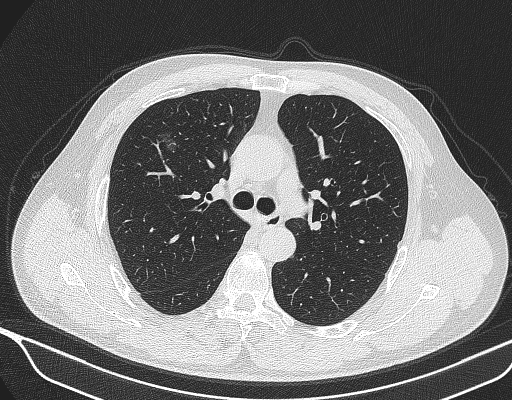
CT of the lungs, axial image, lung window settings.
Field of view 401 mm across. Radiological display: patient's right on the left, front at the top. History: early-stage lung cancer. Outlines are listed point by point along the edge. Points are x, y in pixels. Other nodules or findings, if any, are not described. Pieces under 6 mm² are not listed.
On this image: A pure ground-glass nodule is seen in the right lung, surrounded by aerated lung, anteriorly; it measures about 17 x 10 mm here. Its outline runs through 167,132 170,134 172,139 176,143 175,145 176,149 174,151 167,149 166,147 167,144 162,142 161,140 161,135 163,133 165,134.
IMPRESSION: This is the known early-stage lung cancer.